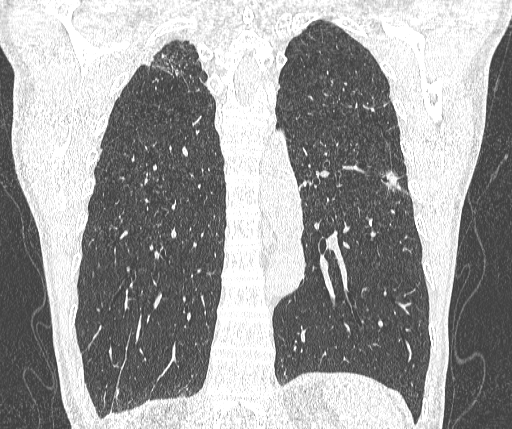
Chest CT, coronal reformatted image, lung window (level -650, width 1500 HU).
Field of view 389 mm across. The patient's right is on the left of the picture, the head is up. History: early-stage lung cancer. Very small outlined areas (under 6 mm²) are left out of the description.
On this image: Nodule within the mid left lung, with aerated lung around it, about 17 by 14 mm in this plane.
Conclusion: In keeping with the known early-stage lung cancer.